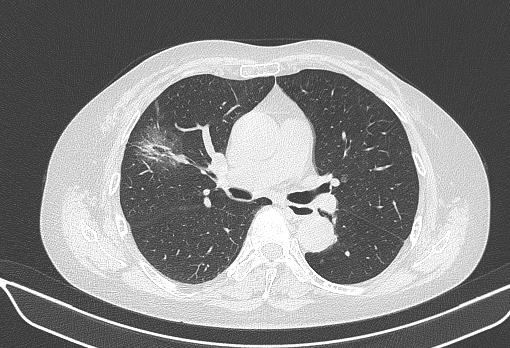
Chest CT, transverse slice at the level of the middle lung zones, lung window.
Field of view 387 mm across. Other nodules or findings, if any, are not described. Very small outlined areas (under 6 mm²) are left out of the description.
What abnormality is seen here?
There is a mass within the mid right lung, with aerated lung around it, measuring about 43 by 36 mm on this slice. Primary lung cancer should be considered.